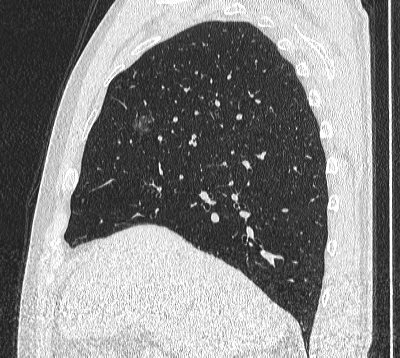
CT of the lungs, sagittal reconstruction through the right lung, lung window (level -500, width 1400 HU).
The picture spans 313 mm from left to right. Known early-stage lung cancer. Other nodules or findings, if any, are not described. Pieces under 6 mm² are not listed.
- Findings: There is a ground-glass nodule in the mid right lung, surrounded by aerated lung, toward the front, measuring about 18 by 15 mm on this plane.
- Impression: In keeping with the known early-stage lung cancer.